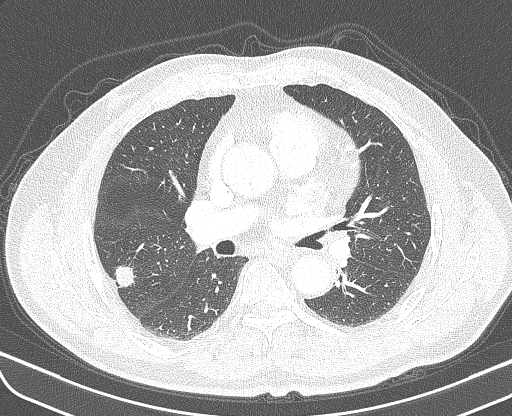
Thoracic CT, axial slice at the level of the middle lung zones, lung window settings.
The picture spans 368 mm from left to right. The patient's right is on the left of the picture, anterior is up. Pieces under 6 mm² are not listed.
- Findings: Solid nodule within the mid right lung, with aerated lung around it, posteriorly, about 18 by 16 mm in this plane.
- Impression: Concerning for primary lung cancer.